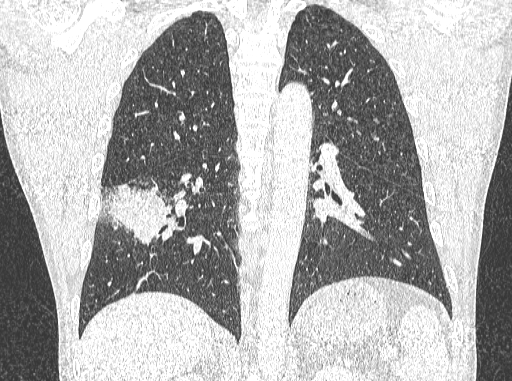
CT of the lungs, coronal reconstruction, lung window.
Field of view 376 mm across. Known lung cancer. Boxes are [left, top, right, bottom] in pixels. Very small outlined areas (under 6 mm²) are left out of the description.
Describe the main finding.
A solid mass is seen within the right lung; it measures about 47 by 39 mm here. This is the known lung cancer.
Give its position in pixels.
Position: [109, 187, 172, 240].